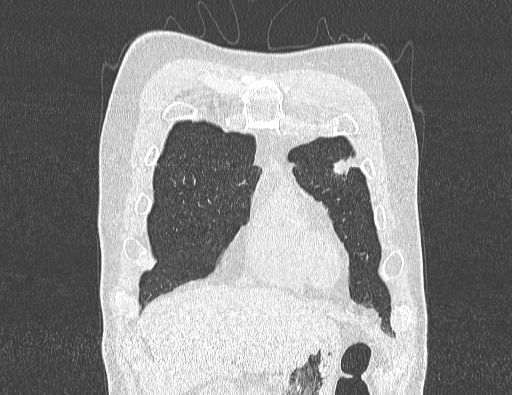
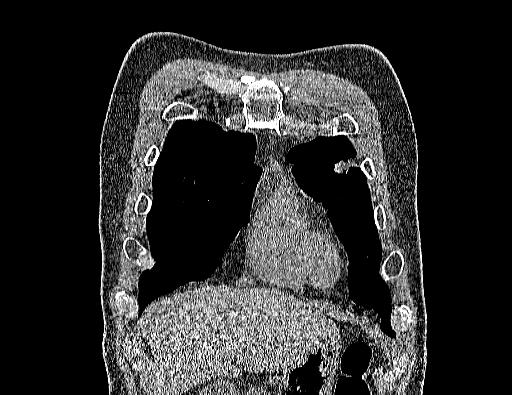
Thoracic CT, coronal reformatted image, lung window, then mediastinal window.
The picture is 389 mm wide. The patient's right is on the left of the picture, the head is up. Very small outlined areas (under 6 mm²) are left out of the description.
Description: There is a solid nodule in the mid left lung, surrounded by aerated lung, measuring about 19 x 16 mm on this plane.
IMPRESSION: Suspicious for primary lung cancer.